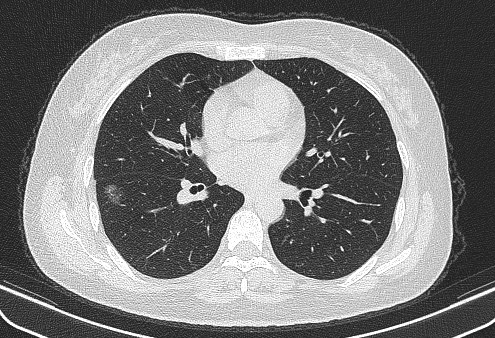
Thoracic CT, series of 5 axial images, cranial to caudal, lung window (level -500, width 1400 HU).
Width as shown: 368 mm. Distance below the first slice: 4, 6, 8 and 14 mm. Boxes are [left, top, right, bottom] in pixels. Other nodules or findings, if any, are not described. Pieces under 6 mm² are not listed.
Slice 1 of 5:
Nodule in the mid right lung, surrounded by aerated lung, about 19 by 13 mm in this plane. Position: [105, 185, 128, 205].
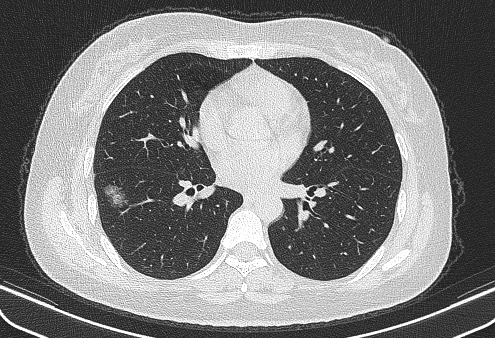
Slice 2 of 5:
It measures about 22 x 14 mm on this slice. Its bounding box is [104, 185, 129, 209].
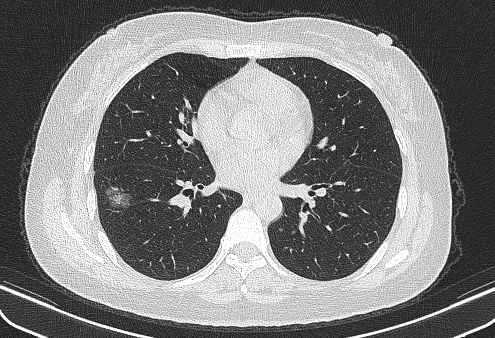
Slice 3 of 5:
Nodule within the right lung, with aerated lung around it, about 24 x 15 mm in this plane. Position: [105, 186, 135, 210].
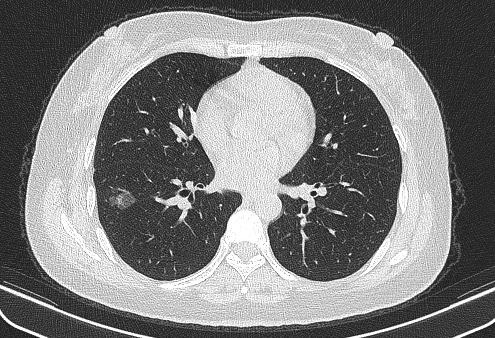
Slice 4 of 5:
At this level it is about 22 x 15 mm. Its bounding box is [108, 187, 136, 209].
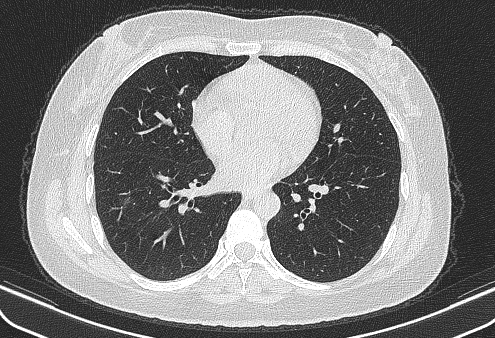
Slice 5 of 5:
At this level it is about 7 by 5 mm. This slice lies near the lower end of the tumor. It lies within [124, 201, 132, 208].
Summary: Nodule measuring 2.4 x 1.5 cm on its widest slice and 17 mm from top to bottom, volume about 2.9 mL. Primary lung cancer should be considered.